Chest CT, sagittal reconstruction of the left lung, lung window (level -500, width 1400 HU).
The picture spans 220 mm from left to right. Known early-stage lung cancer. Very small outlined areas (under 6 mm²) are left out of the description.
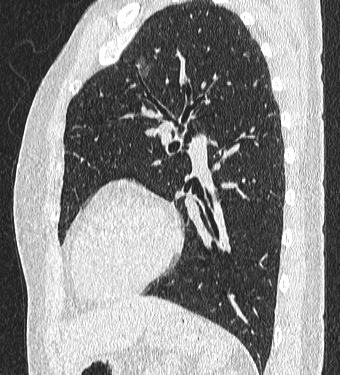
- Findings: A nodule is seen in the upper left lung, surrounded by aerated lung, anteriorly; it measures about 15 by 11 mm here.
- Impression: This is the known early-stage lung cancer.